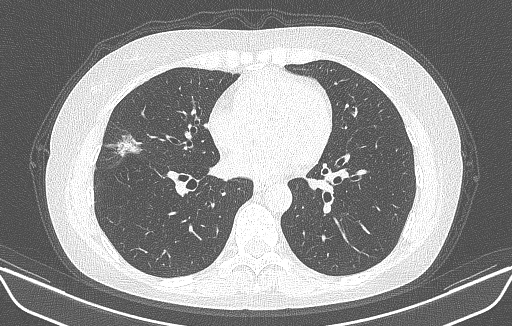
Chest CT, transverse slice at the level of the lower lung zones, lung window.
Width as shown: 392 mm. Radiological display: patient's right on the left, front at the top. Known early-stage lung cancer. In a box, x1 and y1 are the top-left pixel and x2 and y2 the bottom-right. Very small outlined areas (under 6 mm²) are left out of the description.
- Findings: There is a nodule within the lower right lung, with aerated lung around it, measuring about 23 x 18 mm on this slice.
- Position: Its bounding box is x1=116 y1=133 x2=145 y2=156.
- Impression: In keeping with the known early-stage lung cancer.